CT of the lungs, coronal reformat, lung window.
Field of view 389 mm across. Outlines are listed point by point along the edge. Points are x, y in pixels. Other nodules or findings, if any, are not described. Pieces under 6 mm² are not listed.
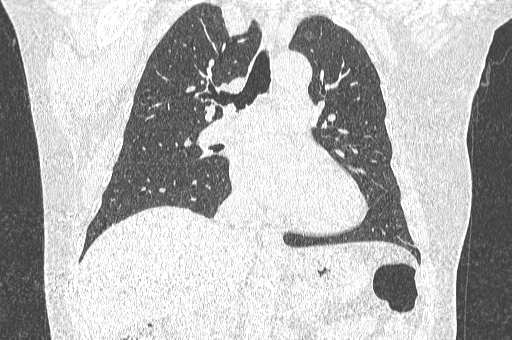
Pure ground-glass nodule within the upper left lung, with aerated lung around it, about 14 by 12 mm in this plane. Its outline runs through (303, 29) (313, 29) (314, 41) (313, 44) (310, 38) (308, 39) (308, 42) (306, 44) (305, 37) (303, 35). Primary lung cancer should be considered.